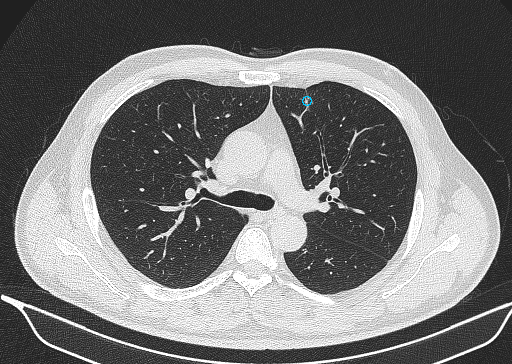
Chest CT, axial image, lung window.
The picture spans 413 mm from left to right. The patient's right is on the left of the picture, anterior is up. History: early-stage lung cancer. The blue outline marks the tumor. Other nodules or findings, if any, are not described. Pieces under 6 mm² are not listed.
FINDINGS: Nodule in the left lung, surrounded by aerated lung, toward the front, about 6 x 6 mm in this plane. The tumor is larger on the slices below.